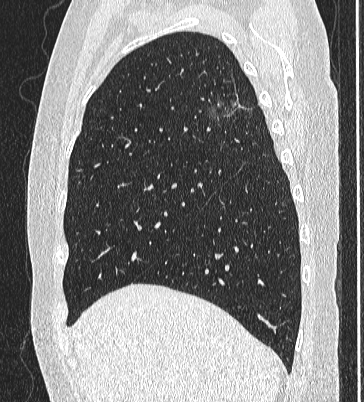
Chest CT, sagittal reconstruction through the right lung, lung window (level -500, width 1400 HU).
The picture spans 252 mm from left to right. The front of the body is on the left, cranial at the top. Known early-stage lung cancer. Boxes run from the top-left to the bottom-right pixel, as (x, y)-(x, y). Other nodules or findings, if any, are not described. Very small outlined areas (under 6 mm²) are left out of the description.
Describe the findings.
A lesion is seen within the right lung, with aerated lung around it, toward the back; it measures about 14 x 10 mm here. This plane passes near the tumor's edge.
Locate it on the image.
It lies within (208, 108)-(226, 119).